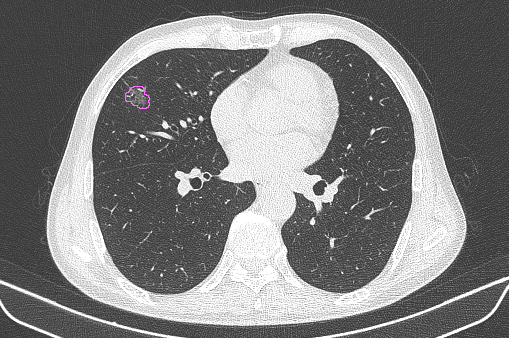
CT of the chest, axial slice through the mid lungs, lung window.
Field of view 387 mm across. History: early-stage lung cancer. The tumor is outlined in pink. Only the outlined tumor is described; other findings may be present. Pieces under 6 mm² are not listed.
A nodule is seen within the mid right lung, with aerated lung around it, toward the front; it measures about 19 x 15 mm here. This is the known early-stage lung cancer.